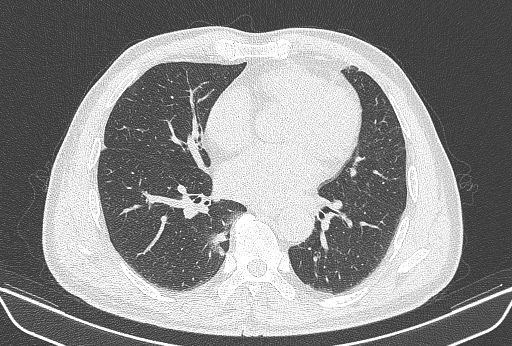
Chest CT, transverse slice, lung window.
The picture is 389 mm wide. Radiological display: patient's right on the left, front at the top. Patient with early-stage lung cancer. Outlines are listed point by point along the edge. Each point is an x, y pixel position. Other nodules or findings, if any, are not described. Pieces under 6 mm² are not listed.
Nodule within the right lung, toward the back, about 21 x 19 mm in this plane. Its edge follows 225,231 228,232 229,234 228,239 225,242 222,241 220,245 222,248 225,248 225,251 223,253 224,255 219,255 216,252 211,253 210,248 205,242 206,239 214,233 217,234. In keeping with the known early-stage lung cancer.